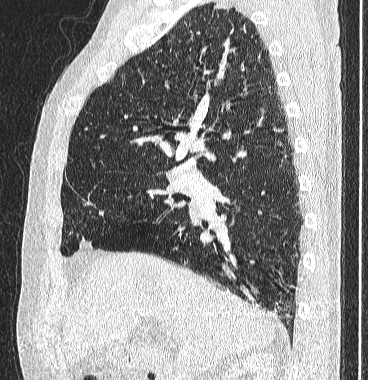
Thoracic CT, sagittal reconstruction through the right lung, lung window.
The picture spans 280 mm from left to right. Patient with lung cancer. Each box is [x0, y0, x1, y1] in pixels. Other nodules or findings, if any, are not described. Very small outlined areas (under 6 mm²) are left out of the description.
A lesion is seen within the right lung, with aerated lung around it; it measures about 8 x 8 mm here. This plane passes near the tumor's edge. Location on the image: [162, 201, 170, 208].